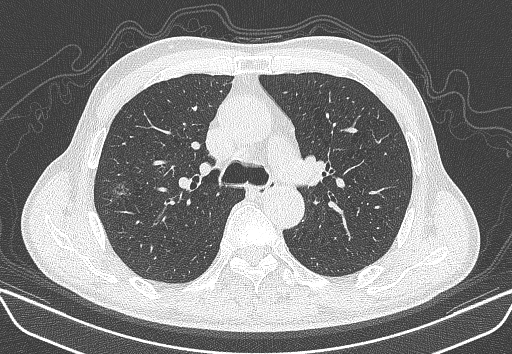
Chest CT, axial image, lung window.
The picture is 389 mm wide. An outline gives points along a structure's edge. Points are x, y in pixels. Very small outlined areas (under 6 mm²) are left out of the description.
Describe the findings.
This slice shows a nodule within the right lung, with aerated lung around it, about 17 x 15 mm. Primary lung cancer should be considered.
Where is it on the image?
Outline: 118,184 120,185 125,184 126,188 129,190 130,193 130,195 127,198 127,201 123,205 121,197 118,195 111,194 112,190 117,189 116,186.